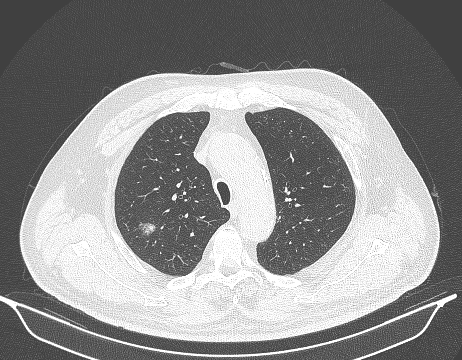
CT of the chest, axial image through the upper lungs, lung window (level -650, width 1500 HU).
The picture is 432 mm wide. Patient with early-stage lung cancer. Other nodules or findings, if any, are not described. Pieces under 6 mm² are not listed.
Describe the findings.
A nodule is seen within the upper right lung, with aerated lung around it, posteriorly; it measures about 1.8 x 1.5 cm here. This is the known early-stage lung cancer.